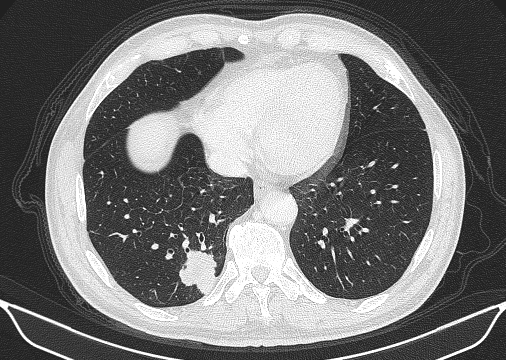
CT of the chest, transverse slice at the level of the lower lung zones, lung window (level -500, width 1400 HU).
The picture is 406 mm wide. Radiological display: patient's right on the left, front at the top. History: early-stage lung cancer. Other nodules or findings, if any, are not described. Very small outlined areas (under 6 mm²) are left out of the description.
On this image: There is a solid mass in the lower right lung, toward the back, measuring about 37 by 34 mm on this slice.
Summary: In keeping with the known early-stage lung cancer.